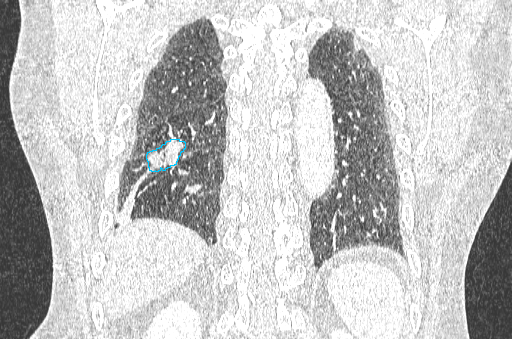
CT of the lungs, coronal reconstruction, lung window (level -600, width 1500 HU).
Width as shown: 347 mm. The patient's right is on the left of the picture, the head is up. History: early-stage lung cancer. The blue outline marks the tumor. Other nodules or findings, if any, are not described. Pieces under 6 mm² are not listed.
FINDINGS: A solid lesion is seen in the right lung, surrounded by aerated lung; it measures about 30 by 17 mm here.
Summary: This is the known early-stage lung cancer.